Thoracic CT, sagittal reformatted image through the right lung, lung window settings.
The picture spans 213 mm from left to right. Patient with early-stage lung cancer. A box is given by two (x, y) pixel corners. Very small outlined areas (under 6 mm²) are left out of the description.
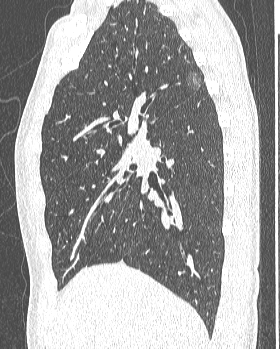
Findings: There is a nodule within the upper right lung, posteriorly, measuring about 16 by 13 mm on this plane. It lies within (188, 71)-(202, 90).
Summary: This is the known early-stage lung cancer.